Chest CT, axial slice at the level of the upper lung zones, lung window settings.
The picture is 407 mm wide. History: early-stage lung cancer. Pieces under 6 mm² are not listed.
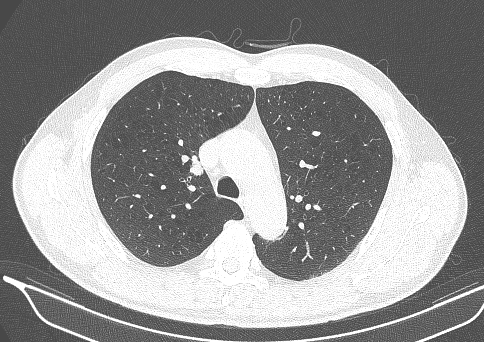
This slice shows a solid nodule in the upper right lung, about 19 by 12 mm. In keeping with the known early-stage lung cancer.